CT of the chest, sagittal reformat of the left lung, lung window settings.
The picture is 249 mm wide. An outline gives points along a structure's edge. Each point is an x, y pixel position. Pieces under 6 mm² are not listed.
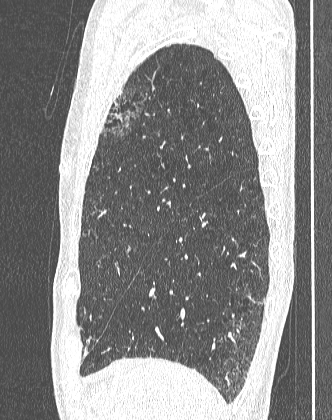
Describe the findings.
There is a mass within the left lung, toward the front, measuring about 35 x 28 mm on this plane. Suspicious for primary lung cancer.
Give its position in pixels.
Its edge follows (116, 97) (130, 100) (141, 100) (145, 107) (143, 114) (135, 119) (134, 130) (128, 132) (127, 134) (125, 132) (123, 134) (121, 132) (115, 134) (114, 132) (108, 131) (105, 127) (105, 121) (109, 116) (110, 109) (112, 108) (112, 101).